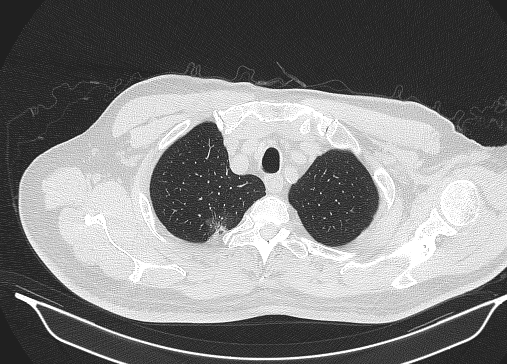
Chest CT, axial slice, lung window.
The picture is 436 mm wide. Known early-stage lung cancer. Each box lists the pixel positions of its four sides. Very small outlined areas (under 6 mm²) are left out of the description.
FINDINGS: A nodule is seen within the upper right lung, posteriorly; it measures about 2.4 x 2.2 cm here. Position: left=206, top=213, right=228, bottom=238.
IMPRESSION: In keeping with the known early-stage lung cancer.